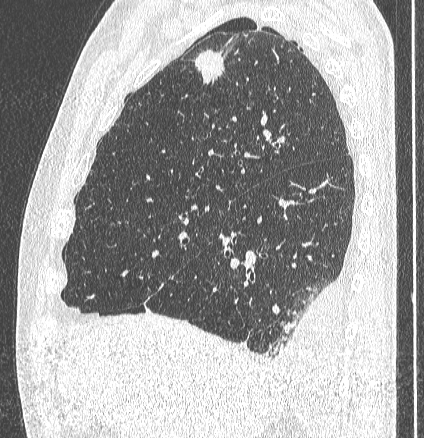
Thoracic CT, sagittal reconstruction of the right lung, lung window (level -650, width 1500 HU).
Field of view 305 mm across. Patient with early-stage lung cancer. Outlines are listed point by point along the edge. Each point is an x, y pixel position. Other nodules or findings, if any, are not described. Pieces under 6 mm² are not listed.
Solid nodule within the upper right lung, with aerated lung around it, anteriorly, about 23 by 21 mm in this plane. Its outline runs through (207, 47) (212, 47) (215, 51) (219, 50) (223, 57) (223, 71) (217, 77) (203, 77) (197, 70) (196, 67) (197, 57) (200, 55) (200, 51) (205, 50). This is the known early-stage lung cancer.